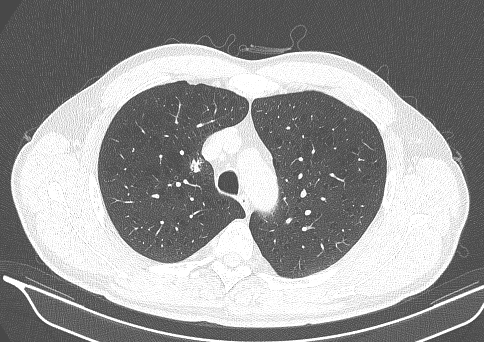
CT of the lungs, axial image, lung window.
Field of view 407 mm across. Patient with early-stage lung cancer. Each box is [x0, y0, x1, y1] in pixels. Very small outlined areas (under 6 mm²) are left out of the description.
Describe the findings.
This slice shows a nodule in the upper right lung, surrounded by aerated lung, about 13 by 11 mm. In keeping with the known early-stage lung cancer.
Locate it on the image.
Position: [190, 158, 202, 172].